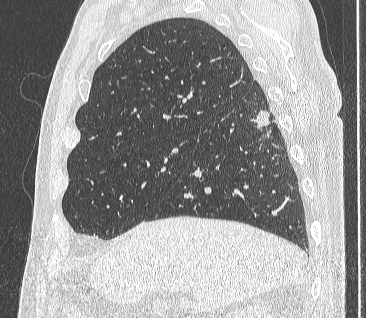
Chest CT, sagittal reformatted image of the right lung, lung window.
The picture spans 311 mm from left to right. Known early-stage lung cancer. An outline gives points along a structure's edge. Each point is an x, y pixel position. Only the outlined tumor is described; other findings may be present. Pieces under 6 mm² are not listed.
FINDINGS: There is a lesion in the mid right lung, toward the back, measuring about 16 by 15 mm on this plane. Its edge follows (261, 111) (263, 112) (266, 111) (269, 113) (268, 118) (271, 120) (271, 123) (266, 127) (260, 127) (259, 125) (257, 126) (256, 123) (258, 113).
Conclusion: In keeping with the known early-stage lung cancer.